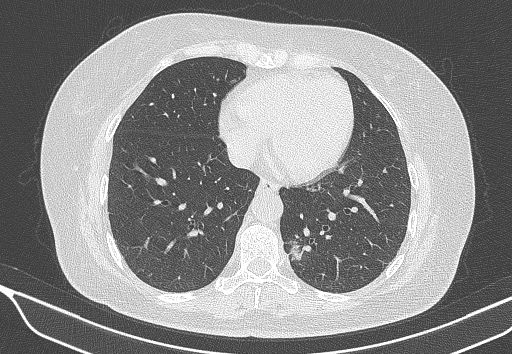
Chest CT, axial image, lung window.
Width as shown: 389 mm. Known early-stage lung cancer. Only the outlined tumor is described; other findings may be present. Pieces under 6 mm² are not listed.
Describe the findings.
This slice shows a nodule within the lower left lung, posteriorly, about 18 x 12 mm. This is the known early-stage lung cancer.